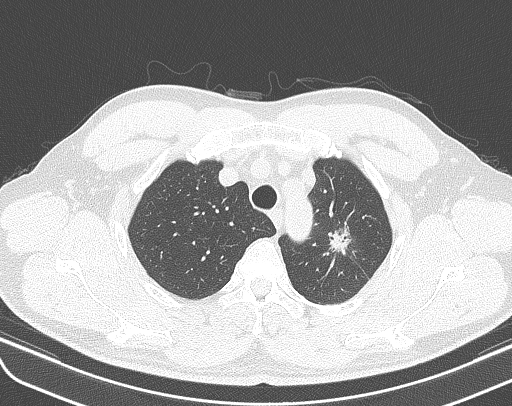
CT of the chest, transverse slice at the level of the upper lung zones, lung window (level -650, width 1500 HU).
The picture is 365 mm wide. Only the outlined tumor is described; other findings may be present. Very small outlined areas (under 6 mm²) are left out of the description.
- Findings: A nodule is seen in the upper left lung, surrounded by aerated lung; it measures about 21 x 19 mm here.
- Impression: Concerning for primary lung cancer.